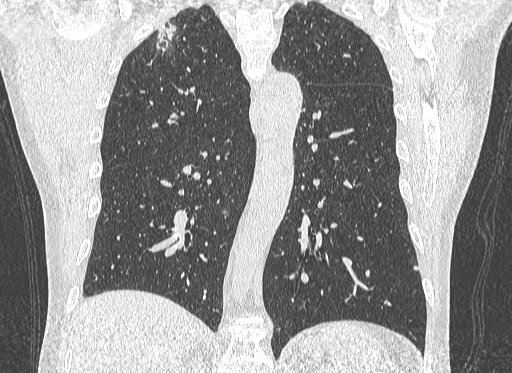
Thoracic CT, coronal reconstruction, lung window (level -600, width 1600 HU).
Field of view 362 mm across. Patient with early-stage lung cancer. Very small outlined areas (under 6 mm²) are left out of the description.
A nodule is seen within the upper right lung; it measures about 29 by 24 mm here. This is the known early-stage lung cancer.